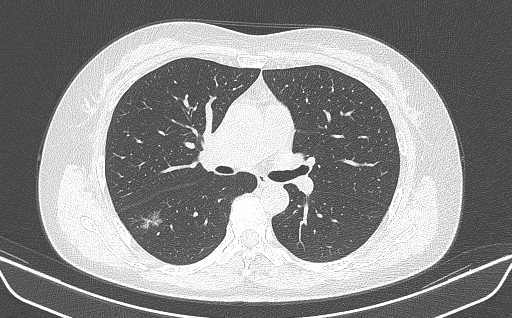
Thoracic CT, axial image, lung window (level -650, width 1500 HU).
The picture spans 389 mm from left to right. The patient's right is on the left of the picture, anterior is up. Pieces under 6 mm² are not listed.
This slice shows a nodule in the mid right lung, surrounded by aerated lung, posteriorly, about 1.6 x 1.2 cm. Primary lung cancer should be considered.